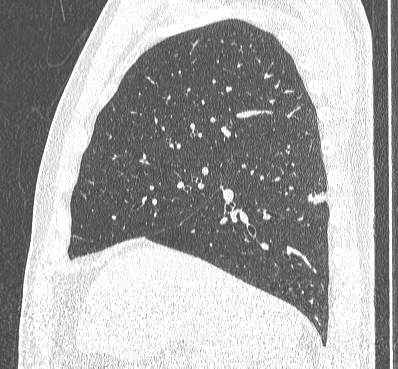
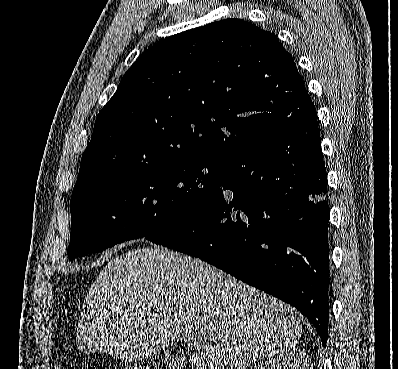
Chest CT, sagittal reconstruction of the right lung, lung window, then mediastinal window.
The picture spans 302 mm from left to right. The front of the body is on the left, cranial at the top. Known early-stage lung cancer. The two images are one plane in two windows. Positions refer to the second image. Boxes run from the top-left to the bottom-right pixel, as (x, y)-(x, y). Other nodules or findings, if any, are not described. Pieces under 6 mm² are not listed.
There is a nodule in the right lung, toward the back, measuring about 1.5 x 1.3 cm on this plane. Location on the image: (308, 191)-(324, 206). In keeping with the known early-stage lung cancer.